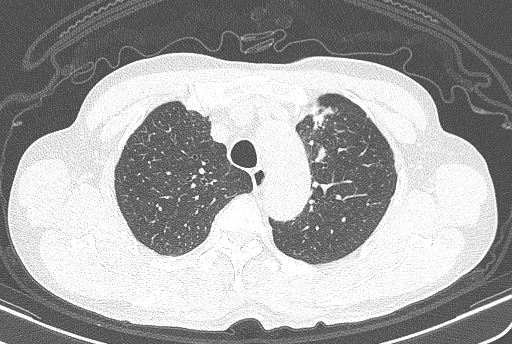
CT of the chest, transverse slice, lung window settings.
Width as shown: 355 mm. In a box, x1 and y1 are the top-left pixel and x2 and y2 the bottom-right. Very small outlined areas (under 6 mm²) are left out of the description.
A nodule is seen within the upper left lung, anteriorly; it measures about 2.2 x 1.4 cm here. It lies within x1=311 y1=106 x2=334 y2=133. Concerning for primary lung cancer.